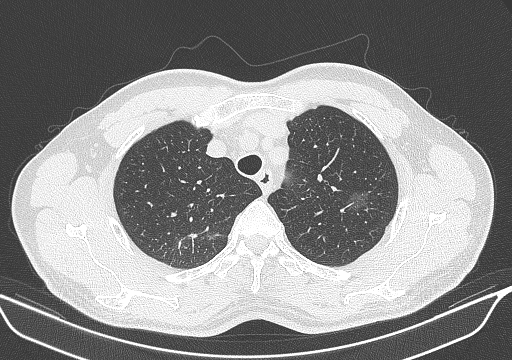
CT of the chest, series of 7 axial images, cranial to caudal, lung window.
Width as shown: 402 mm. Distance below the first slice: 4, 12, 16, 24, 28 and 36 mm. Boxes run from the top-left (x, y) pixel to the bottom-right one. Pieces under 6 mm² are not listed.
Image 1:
Lesion in the upper left lung, surrounded by aerated lung, about 17 by 13 mm in this plane. This slice lies near the upper end of the tumor.
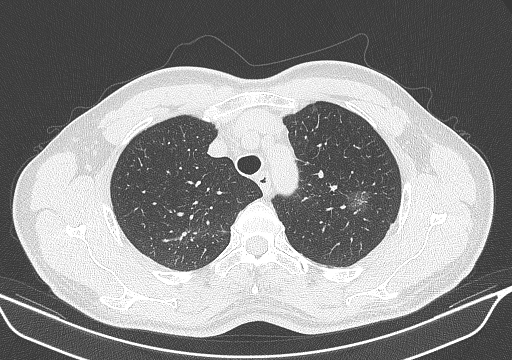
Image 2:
It measures about 1.8 x 1.8 cm on this slice.
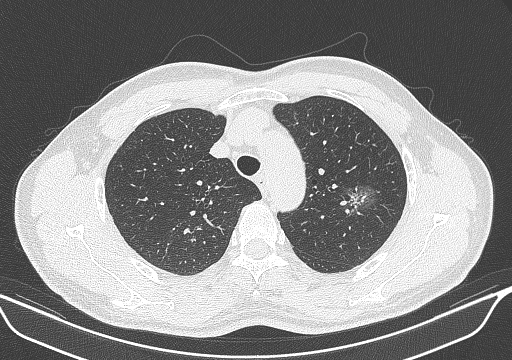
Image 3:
The lesion measures about 29 by 22 mm here.
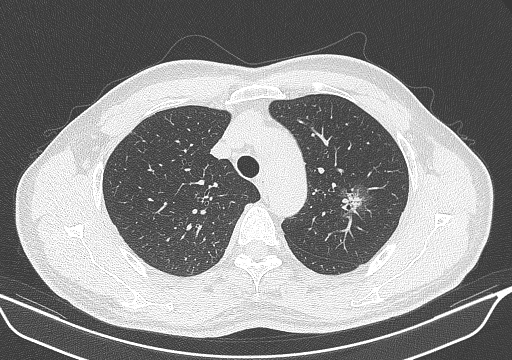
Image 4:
At this level it is about 32 by 24 mm.
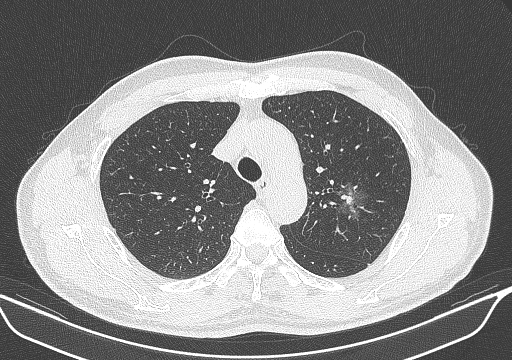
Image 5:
The mass measures about 30 by 28 mm here.
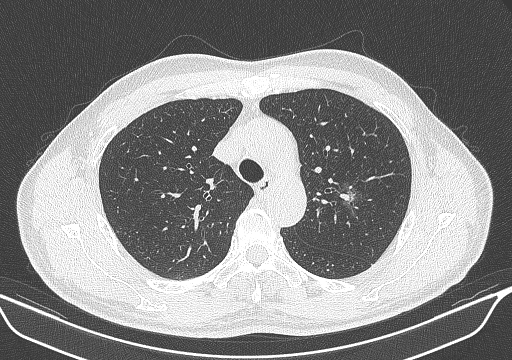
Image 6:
It measures about 28 by 23 mm on this slice.
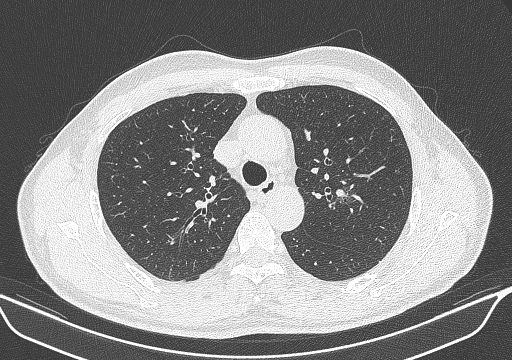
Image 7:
At this level it is about 12 x 11 mm. This slice lies near the lower end of the tumor. Location on the image: (342, 188) to (355, 201).
Conclusion: Mass measuring 32 by 24 mm on its widest slice and 40 mm from top to bottom, volume about 12 mL. Primary lung cancer should be considered.